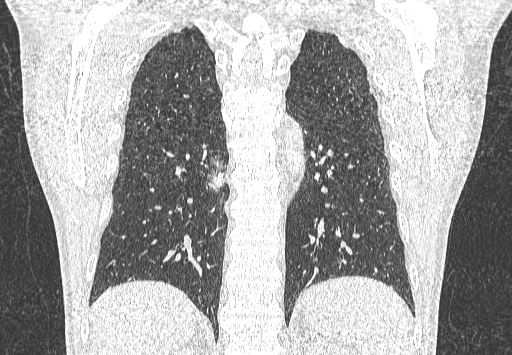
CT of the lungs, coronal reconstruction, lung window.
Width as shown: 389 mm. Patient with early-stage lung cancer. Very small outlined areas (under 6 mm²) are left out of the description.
This plane shows a nodule in the mid right lung, about 22 by 16 mm. This is the known early-stage lung cancer.